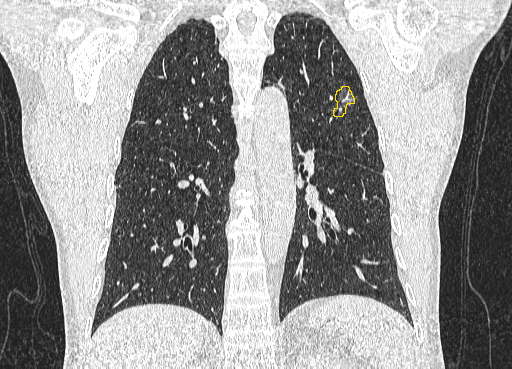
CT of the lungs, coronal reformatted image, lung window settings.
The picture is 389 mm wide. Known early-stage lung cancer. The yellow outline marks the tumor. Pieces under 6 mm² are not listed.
Findings: This plane shows a nodule within the left lung, with aerated lung around it, about 24 by 15 mm.
Conclusion: This is the known early-stage lung cancer.